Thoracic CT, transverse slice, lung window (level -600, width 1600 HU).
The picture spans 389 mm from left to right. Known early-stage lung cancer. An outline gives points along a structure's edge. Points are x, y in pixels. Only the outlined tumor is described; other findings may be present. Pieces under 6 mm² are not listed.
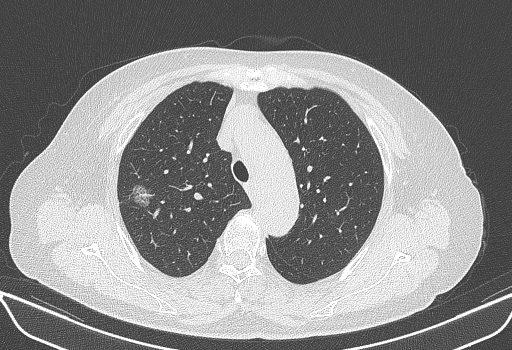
A nodule is seen in the right lung, surrounded by aerated lung; it measures about 2.0 x 1.3 cm here. Its edge follows (138, 182) (141, 184) (143, 188) (146, 188) (149, 191) (150, 199) (148, 205) (142, 206) (136, 202) (133, 196) (134, 191) (133, 189). This is the known early-stage lung cancer.